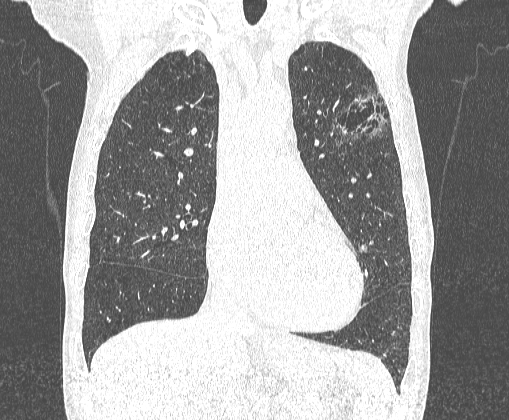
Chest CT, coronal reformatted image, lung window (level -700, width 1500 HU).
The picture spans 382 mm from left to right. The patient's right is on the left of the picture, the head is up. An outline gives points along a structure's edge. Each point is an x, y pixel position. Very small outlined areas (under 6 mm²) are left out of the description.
Findings: Mass within the left lung, about 49 x 39 mm in this plane. Outline: 365,85 372,88 375,96 387,104 386,116 390,126 383,134 374,132 371,138 367,140 355,139 351,135 346,142 338,143 332,136 332,121 335,117 347,114 346,105 349,103 351,93.
Summary: Suspicious for primary lung cancer.